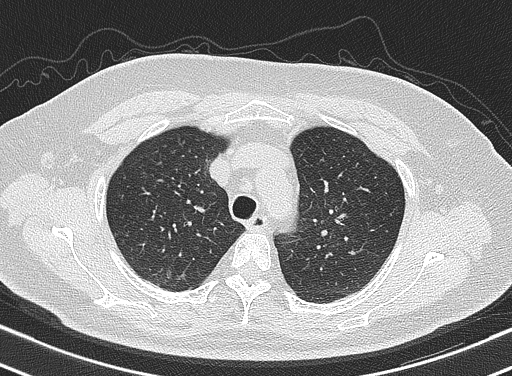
CT of the lungs, transverse slice through the upper lungs, lung window.
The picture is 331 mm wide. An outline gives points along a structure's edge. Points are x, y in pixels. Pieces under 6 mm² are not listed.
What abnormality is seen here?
There is a nodule within the upper right lung, toward the back, measuring about 15 by 12 mm on this slice. The tumor is larger on the slices below.
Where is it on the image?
Outline: (169, 270) (172, 270) (174, 275) (182, 276) (181, 280) (171, 280) (173, 282) (172, 288) (166, 287) (161, 284) (161, 281) (165, 279) (164, 275) (167, 274).